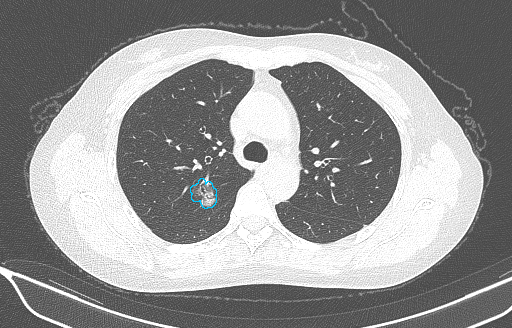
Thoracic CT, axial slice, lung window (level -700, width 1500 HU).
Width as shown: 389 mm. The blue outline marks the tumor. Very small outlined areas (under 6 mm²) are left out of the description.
- Findings: Nodule in the right lung, toward the back, about 2.3 x 1.9 cm in this plane.
- Impression: Suspicious for primary lung cancer.